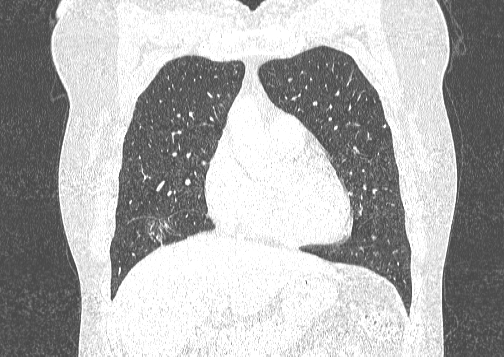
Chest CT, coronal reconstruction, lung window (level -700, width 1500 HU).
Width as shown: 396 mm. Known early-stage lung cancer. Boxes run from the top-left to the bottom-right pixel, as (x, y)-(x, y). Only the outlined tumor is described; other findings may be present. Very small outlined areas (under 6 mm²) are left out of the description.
FINDINGS: Two separate areas of tumor are outlined on this plane. The tumor lies within the lower right lung, with aerated lung around it. Part 1 measures about 5 by 4 mm. Part 2 measures about 5 x 4 mm. This plane passes near the tumor's edge. Part 1. Position: (157, 233)-(160, 238). Part 2. It lies within (164, 222)-(167, 227).